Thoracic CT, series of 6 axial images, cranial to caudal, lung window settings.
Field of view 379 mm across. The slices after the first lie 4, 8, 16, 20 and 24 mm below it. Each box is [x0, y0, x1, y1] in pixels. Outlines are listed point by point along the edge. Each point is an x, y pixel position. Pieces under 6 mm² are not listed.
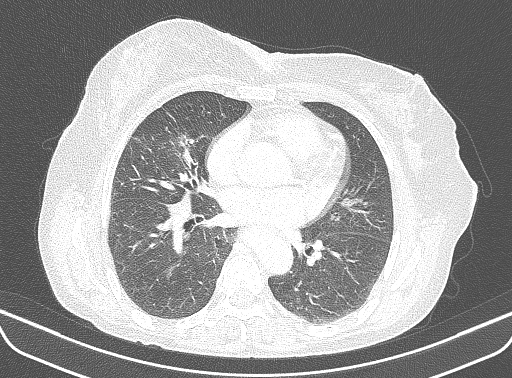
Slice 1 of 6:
Three separate areas of tumor are outlined on this slice. The tumor lies within the mid right lung, with aerated lung around it, toward the front. Part 1 measures about 22 x 18 mm. Part 2 measures about 6 by 4 mm. Part 3 measures about 3 x 3 mm. This slice lies near the upper end of the tumor. Part 1. Its edge follows 182,129 185,132 187,131 189,133 194,134 195,136 194,141 188,144 188,146 192,151 192,154 189,157 184,156 181,148 178,146 176,147 174,146 175,144 181,143 180,141 181,137 179,134. Part 2. It lies within [174, 135, 177, 142]. Part 3. It lies within [169, 136, 172, 139].
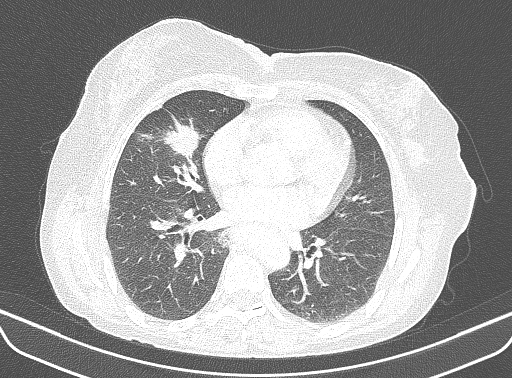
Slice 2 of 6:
Solid lesion within the mid right lung, with aerated lung around it, toward the front, about 3.0 x 2.5 cm in this plane.
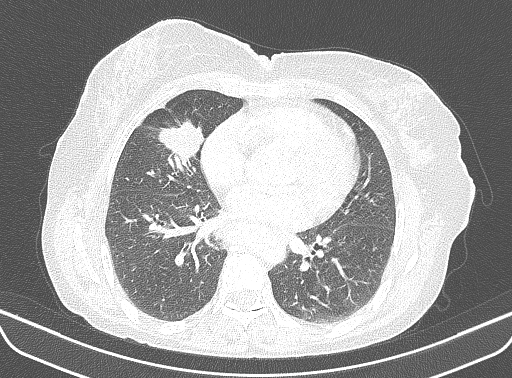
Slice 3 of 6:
Solid mass in the right lung, toward the front, about 34 x 33 mm in this plane.
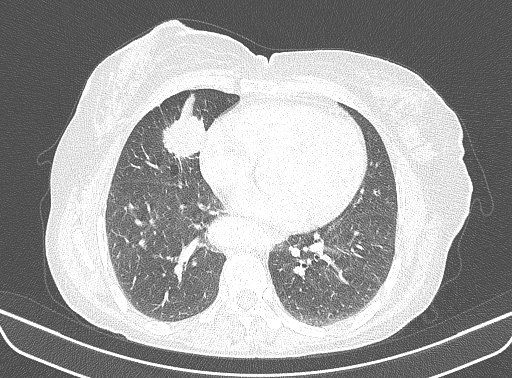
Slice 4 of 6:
There is a solid mass in the right lung, anteriorly, measuring about 36 x 32 mm on this slice.
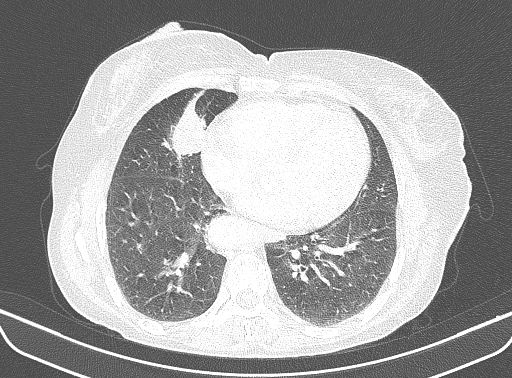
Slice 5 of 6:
At this level it is about 36 x 29 mm.
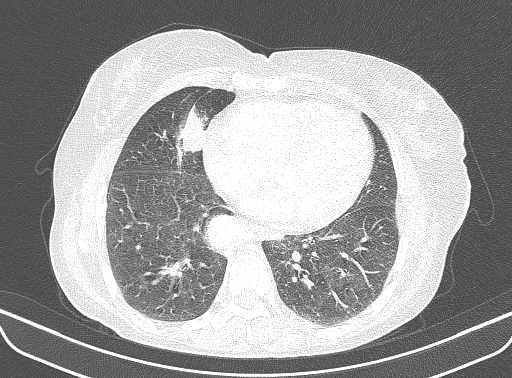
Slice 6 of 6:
There is a mass in the lower right lung, toward the front, measuring about 3.0 x 2.2 cm on this slice.
Conclusion: Solid mass measuring 3.6 x 3.2 cm on its widest slice and 34 mm from top to bottom, volume about 17 mL. Primary lung cancer should be considered.